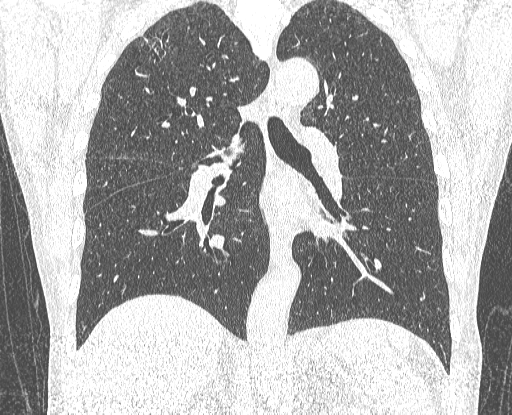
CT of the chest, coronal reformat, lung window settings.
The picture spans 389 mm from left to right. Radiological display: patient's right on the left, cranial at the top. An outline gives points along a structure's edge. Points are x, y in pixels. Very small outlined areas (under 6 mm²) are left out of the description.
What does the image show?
Nodule within the upper right lung, with aerated lung around it, about 22 x 17 mm in this plane. Primary lung cancer should be considered.
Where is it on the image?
Its outline runs through 167,34 169,34 171,38 168,41 169,46 166,49 166,53 164,55 165,59 163,61 161,60 160,57 159,58 154,57 154,51 150,50 149,46 154,37 163,38.